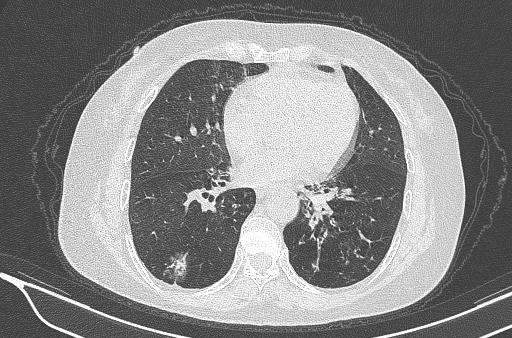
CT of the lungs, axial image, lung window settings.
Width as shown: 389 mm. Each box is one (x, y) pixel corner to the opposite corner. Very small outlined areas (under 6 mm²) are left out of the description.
- Findings: This slice shows a nodule within the right lung, with aerated lung around it, toward the back, about 18 by 15 mm.
- Position: It lies within (169, 254) to (187, 276).
- Impression: Primary lung cancer should be considered.